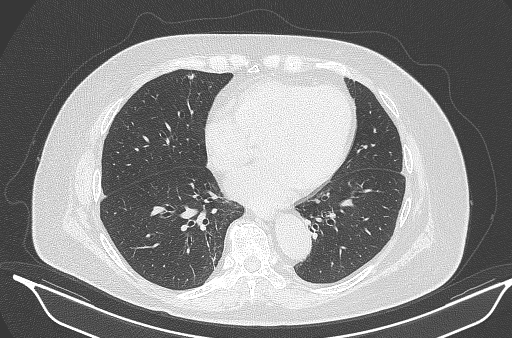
Thoracic CT, transverse slice at the level of the lower lung zones, lung window (level -600, width 1500 HU).
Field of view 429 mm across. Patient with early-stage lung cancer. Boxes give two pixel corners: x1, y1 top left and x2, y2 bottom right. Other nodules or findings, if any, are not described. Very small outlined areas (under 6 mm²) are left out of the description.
- Findings: This slice shows a nodule in the lower right lung, surrounded by aerated lung, toward the front, about 8 by 6 mm.
- Position: x1=188 y1=73 x2=196 y2=80.
- Impression: In keeping with the known early-stage lung cancer.